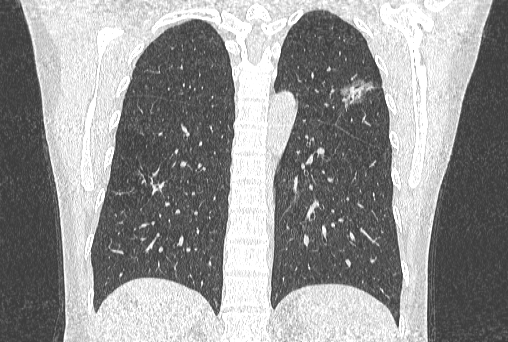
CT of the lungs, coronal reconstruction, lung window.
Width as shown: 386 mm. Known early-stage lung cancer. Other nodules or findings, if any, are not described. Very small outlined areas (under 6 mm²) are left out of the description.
{"findings": "There is a nodule within the upper left lung, with aerated lung around it, measuring about 29 by 19 mm on this plane.", "impression": "This is the known early-stage lung cancer."}